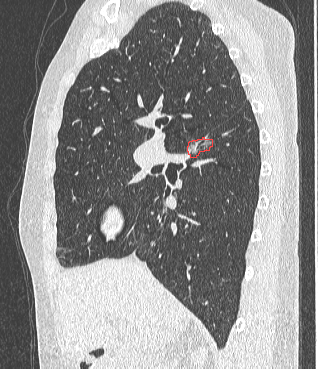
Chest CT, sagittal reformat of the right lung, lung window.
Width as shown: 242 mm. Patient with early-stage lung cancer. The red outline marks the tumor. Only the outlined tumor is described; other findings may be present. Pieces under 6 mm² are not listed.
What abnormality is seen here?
This plane shows a nodule within the mid right lung, with aerated lung around it, about 20 x 14 mm. In keeping with the known early-stage lung cancer.